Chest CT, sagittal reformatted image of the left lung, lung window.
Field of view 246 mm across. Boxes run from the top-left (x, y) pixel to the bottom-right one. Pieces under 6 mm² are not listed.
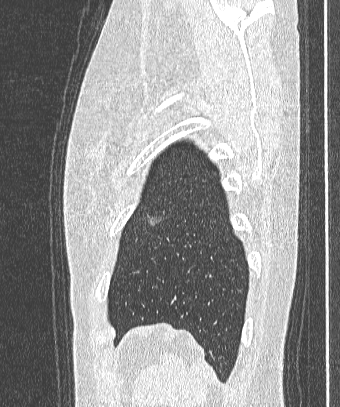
Findings: This plane shows a nodule within the left lung, with aerated lung around it, about 15 by 9 mm. It lies within (146, 214) to (165, 224).
Impression: Primary lung cancer should be considered.